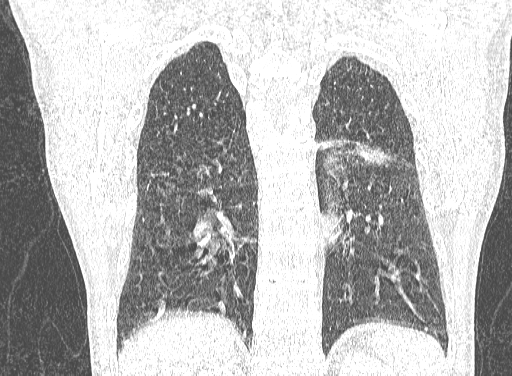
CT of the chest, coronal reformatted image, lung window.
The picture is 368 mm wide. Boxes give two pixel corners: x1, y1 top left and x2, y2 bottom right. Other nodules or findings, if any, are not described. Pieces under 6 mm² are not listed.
FINDINGS: A lesion is seen in the mid left lung; it measures about 12 by 7 mm here. This plane passes near the tumor's edge. Position: x1=365 y1=156 x2=380 y2=162.